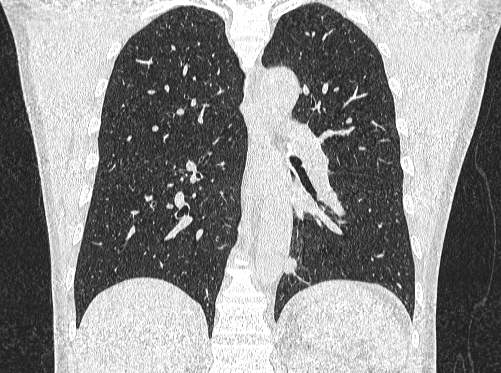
CT of the lungs, coronal reconstruction, lung window (level -500, width 1400 HU).
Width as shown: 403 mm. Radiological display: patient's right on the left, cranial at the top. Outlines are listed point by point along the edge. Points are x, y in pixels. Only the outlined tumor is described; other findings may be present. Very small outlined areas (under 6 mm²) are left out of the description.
Solid nodule in the lower left lung, about 17 by 12 mm in this plane. Its outline runs through (291, 256) (297, 258) (296, 269) (293, 274) (286, 274) (284, 272) (285, 261) (289, 260). Suspicious for primary lung cancer.